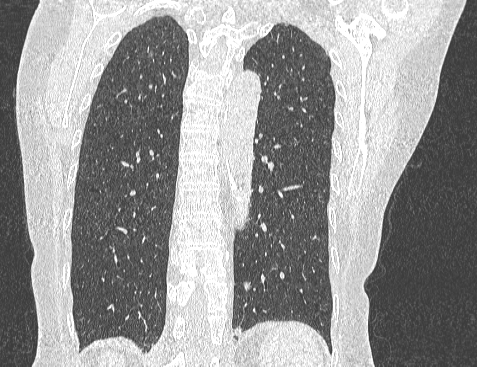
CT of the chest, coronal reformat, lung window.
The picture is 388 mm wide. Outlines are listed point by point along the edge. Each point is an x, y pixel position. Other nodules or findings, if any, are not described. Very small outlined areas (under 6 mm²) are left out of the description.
FINDINGS: This plane shows a lesion within the upper right lung, with aerated lung around it, about 12 x 10 mm. Only the margin of the tumor lies in this plane. Its edge follows 152,44 156,48 156,54 154,56 152,56 151,54 148,54 146,56 144,54 144,52 146,50 148,52 150,52.